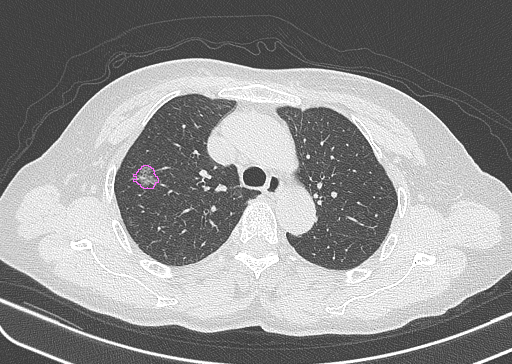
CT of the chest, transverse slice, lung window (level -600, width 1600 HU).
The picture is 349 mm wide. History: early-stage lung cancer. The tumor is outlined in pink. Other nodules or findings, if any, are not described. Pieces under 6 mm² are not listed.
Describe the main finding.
This slice shows a nodule within the upper right lung, with aerated lung around it, about 1.7 x 1.5 cm. In keeping with the known early-stage lung cancer.